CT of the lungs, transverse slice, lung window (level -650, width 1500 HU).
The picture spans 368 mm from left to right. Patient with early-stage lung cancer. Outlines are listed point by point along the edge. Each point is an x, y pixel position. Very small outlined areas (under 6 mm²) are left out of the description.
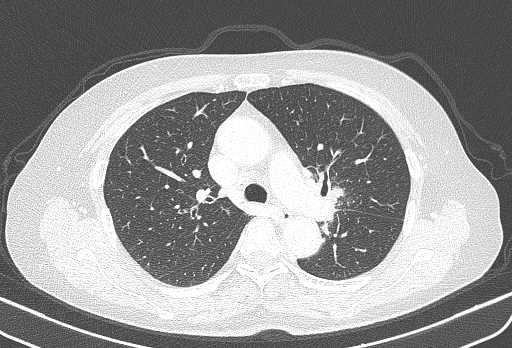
FINDINGS: A lesion is seen in the left lung; it measures about 1.8 x 1.4 cm here. The tumor is larger on the slices above. Its outline runs through 324,185 331,188 332,186 335,186 337,190 338,189 341,190 343,193 342,198 334,204 331,203 326,199 325,197 326,195 322,193 320,190 321,187.